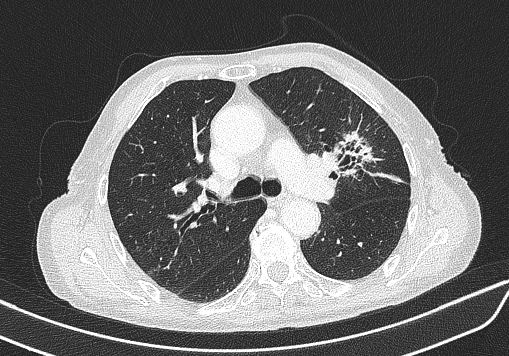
Thoracic CT, axial slice through the mid lungs, lung window (level -500, width 1400 HU).
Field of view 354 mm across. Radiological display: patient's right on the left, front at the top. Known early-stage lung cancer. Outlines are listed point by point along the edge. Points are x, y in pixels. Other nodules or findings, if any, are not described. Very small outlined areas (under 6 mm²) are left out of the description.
This slice shows a mass in the mid left lung, about 36 by 27 mm. Its edge follows 355,132 361,136 364,132 367,134 366,146 372,149 373,159 366,161 368,167 366,171 357,169 352,175 338,175 336,173 338,169 346,168 346,160 339,156 341,150 339,143 346,134. This is the known early-stage lung cancer.